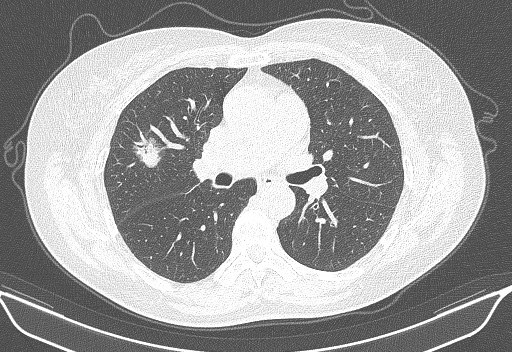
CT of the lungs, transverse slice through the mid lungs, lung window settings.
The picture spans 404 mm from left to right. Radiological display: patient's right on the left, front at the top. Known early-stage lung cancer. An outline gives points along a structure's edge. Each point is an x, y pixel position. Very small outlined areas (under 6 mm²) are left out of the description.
FINDINGS: There is a nodule within the mid right lung, with aerated lung around it, measuring about 27 x 22 mm on this slice. Outline: 142,138 154,139 160,145 161,149 160,151 162,154 158,164 153,169 146,168 144,166 145,164 136,154 132,147 132,145 134,143 139,142.
Impression: In keeping with the known early-stage lung cancer.